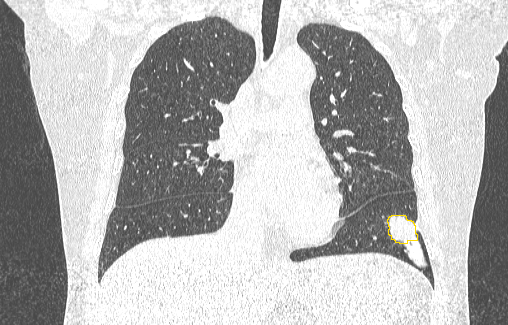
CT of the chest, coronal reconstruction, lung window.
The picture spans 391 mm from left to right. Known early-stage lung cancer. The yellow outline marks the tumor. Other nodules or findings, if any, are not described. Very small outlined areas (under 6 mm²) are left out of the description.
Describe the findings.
This plane shows a solid nodule within the lower left lung, about 27 by 20 mm. This is the known early-stage lung cancer.